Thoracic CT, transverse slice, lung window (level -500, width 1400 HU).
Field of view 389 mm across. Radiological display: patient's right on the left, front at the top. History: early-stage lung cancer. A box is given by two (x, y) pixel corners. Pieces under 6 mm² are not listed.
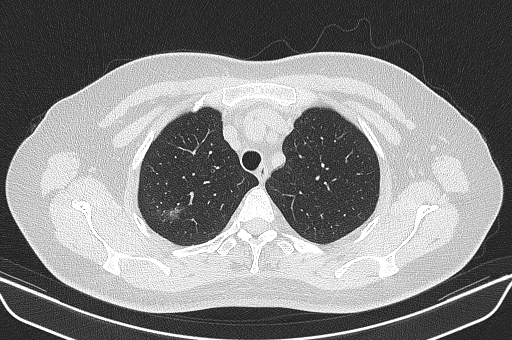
On this image: Two separate areas of tumor are outlined on this slice. The tumor lies in the upper right lung, surrounded by aerated lung, toward the back. Part 1 measures about 15 x 9 mm. Part 2 measures about 4 by 4 mm. Part 1. Its bounding box is (165, 207)-(183, 219). Part 2. Its bounding box is (158, 213)-(161, 216).
IMPRESSION: In keeping with the known early-stage lung cancer.